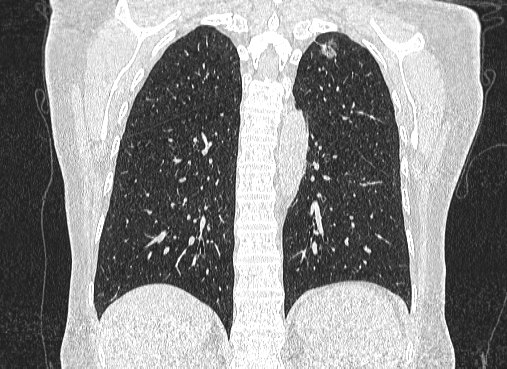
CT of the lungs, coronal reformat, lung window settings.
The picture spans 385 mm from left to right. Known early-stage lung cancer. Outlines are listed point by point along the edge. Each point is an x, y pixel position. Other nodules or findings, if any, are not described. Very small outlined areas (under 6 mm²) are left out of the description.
Description: A nodule is seen in the upper left lung, surrounded by aerated lung; it measures about 2.0 x 1.7 cm here. Outline: 320,41 337,42 338,48 342,50 342,53 341,54 337,53 331,60 324,60 319,46.
Summary: In keeping with the known early-stage lung cancer.